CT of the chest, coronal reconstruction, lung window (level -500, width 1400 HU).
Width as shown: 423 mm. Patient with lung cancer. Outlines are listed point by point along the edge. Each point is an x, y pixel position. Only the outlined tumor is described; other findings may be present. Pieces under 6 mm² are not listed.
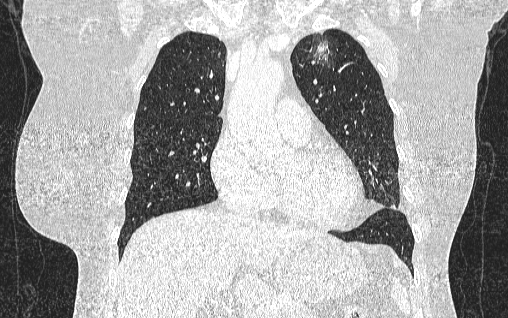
Findings: This plane shows a mass within the upper left lung, with aerated lung around it, about 31 x 26 mm. Its outline runs through 319,34 323,35 324,37 330,37 331,38 331,41 328,44 328,47 331,49 331,57 334,60 334,65 332,68 324,68 323,66 322,68 311,68 309,65 308,53 310,51 310,47 313,43 312,38 316,37.
IMPRESSION: In keeping with the known lung cancer.